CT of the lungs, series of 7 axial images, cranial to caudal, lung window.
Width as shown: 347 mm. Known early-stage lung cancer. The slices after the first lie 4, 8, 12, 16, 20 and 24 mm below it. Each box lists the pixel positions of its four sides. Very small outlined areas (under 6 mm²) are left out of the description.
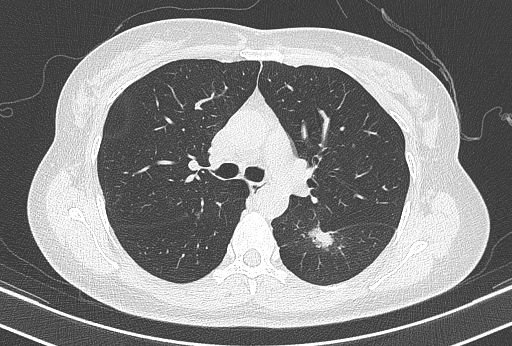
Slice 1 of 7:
Nodule in the left lung, surrounded by aerated lung, posteriorly, about 2.0 x 1.5 cm in this plane. Its bounding box is left=308, top=229, right=334, bottom=250.
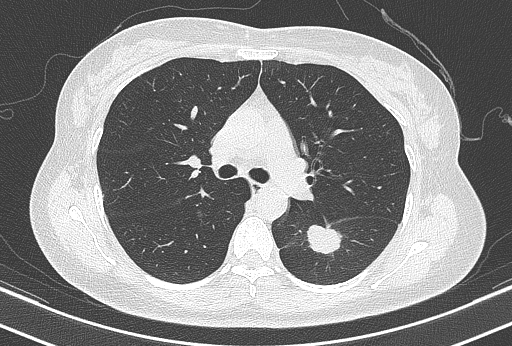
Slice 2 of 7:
It measures about 2.6 x 2.0 cm on this slice. Its bounding box is left=307, top=225, right=342, bottom=254.
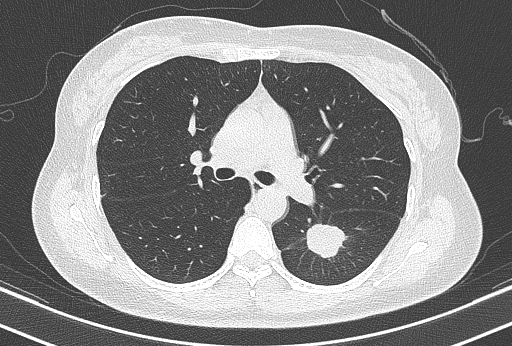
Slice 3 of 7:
A solid nodule is seen in the mid left lung, surrounded by aerated lung, toward the back; it measures about 2.7 x 2.5 cm here. Its bounding box is left=306, top=223, right=345, bottom=258.
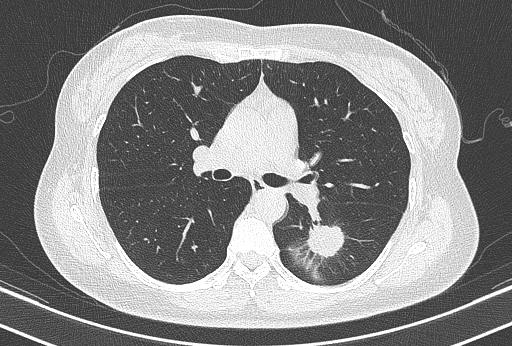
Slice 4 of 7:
At this level it is about 27 by 25 mm. Location on the image: left=307, top=225, right=343, bottom=259.
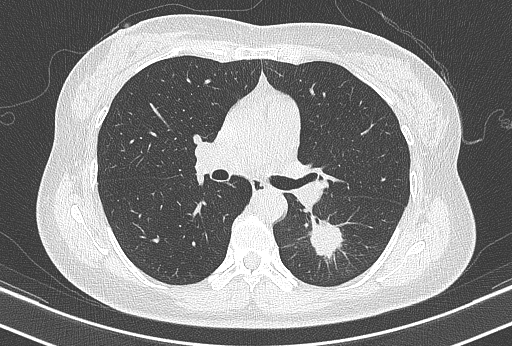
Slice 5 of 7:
It measures about 25 x 24 mm on this slice. Position: left=309, top=222, right=342, bottom=258.
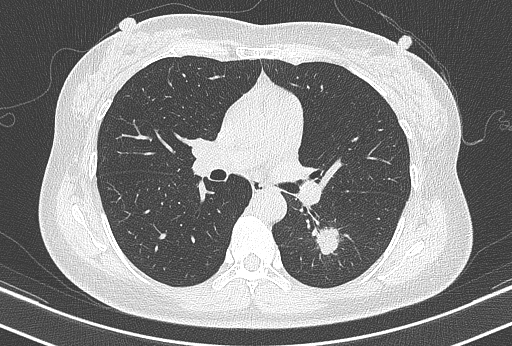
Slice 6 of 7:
It measures about 22 x 18 mm on this slice. Location on the image: left=313, top=229, right=340, bottom=254.
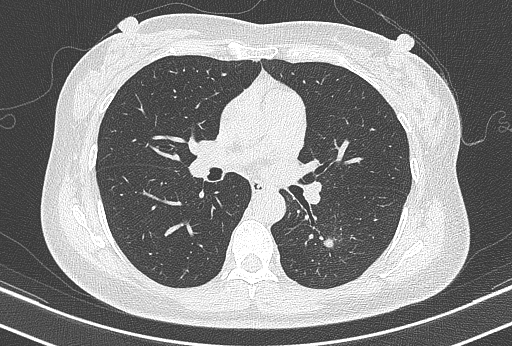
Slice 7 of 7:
The nodule measures about 10 by 9 mm here. The tumor is larger on the slices above. It lies within left=323, top=240, right=334, bottom=252.
Impression: Solid nodule measuring 27 by 25 mm on its widest slice and 28 mm from top to bottom, volume about 8.6 mL. In keeping with the known early-stage lung cancer.